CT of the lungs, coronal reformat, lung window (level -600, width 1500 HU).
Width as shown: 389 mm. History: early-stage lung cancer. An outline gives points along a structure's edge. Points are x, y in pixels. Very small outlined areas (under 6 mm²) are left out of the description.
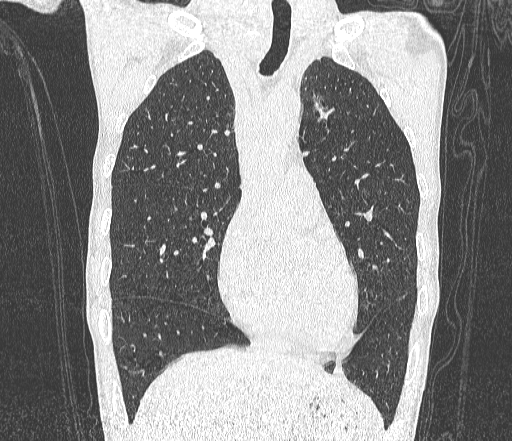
On this image: Nodule in the upper left lung, surrounded by aerated lung, about 22 by 12 mm in this plane. Its outline runs through 320,92 322,93 325,99 328,110 328,116 325,117 324,119 317,116 313,112 314,105 312,96 318,95.
Summary: In keeping with the known early-stage lung cancer.